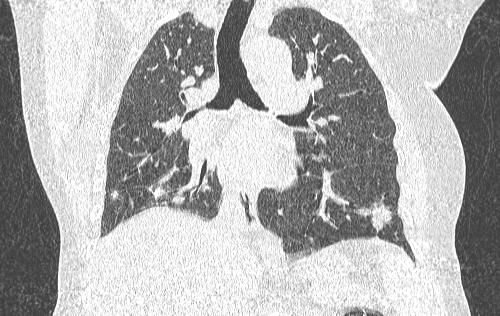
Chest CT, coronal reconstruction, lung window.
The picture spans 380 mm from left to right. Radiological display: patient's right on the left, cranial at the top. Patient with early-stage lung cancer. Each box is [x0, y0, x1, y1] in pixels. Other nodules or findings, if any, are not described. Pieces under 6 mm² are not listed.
- Findings: There is a solid nodule in the lower left lung, surrounded by aerated lung, measuring about 2.2 x 1.7 cm on this plane.
- Position: [369, 201, 390, 227].
- Impression: This is the known early-stage lung cancer.